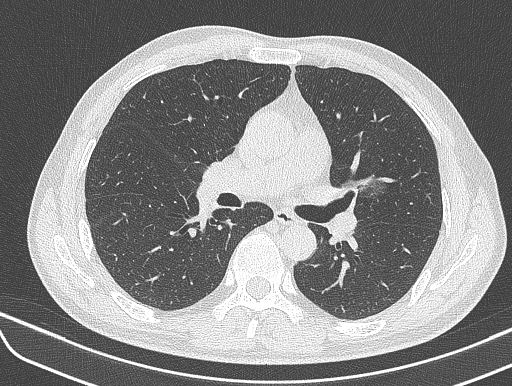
Chest CT, axial slice, lung window.
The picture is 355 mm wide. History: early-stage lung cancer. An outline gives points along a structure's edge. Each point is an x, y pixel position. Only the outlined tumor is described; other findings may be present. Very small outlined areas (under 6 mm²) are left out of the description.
Findings: This slice shows a pure ground-glass nodule within the mid left lung, with aerated lung around it, about 20 by 13 mm. Its outline runs through 380,179 386,180 386,187 380,190 375,197 368,196 362,193 363,185 366,182 370,180.
Conclusion: This is the known early-stage lung cancer.